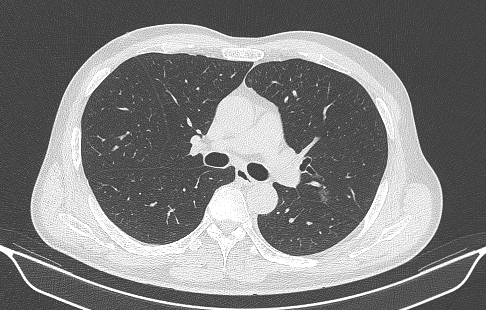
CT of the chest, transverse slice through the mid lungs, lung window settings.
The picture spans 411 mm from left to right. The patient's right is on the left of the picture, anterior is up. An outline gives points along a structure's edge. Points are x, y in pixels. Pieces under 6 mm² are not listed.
There is a nodule in the mid left lung, surrounded by aerated lung, toward the back, measuring about 14 by 11 mm on this slice. Its outline runs through 322,189 328,190 327,192 331,198 329,202 324,202 320,200 318,193. Concerning for primary lung cancer.